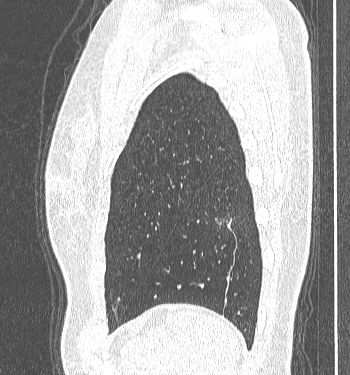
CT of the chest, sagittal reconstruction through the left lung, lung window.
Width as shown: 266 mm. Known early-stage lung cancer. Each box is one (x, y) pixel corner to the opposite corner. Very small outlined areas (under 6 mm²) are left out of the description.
Findings: Nodule in the left lung, surrounded by aerated lung, posteriorly, about 12 by 6 mm in this plane. This plane passes near the tumor's edge. Its bounding box is (217, 218) to (231, 227).